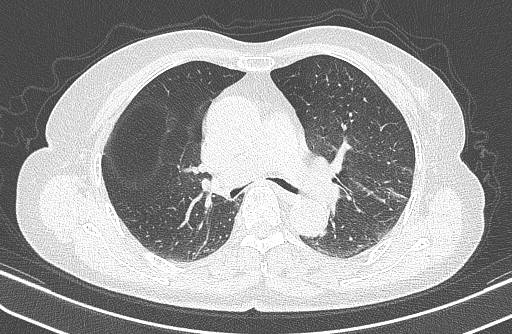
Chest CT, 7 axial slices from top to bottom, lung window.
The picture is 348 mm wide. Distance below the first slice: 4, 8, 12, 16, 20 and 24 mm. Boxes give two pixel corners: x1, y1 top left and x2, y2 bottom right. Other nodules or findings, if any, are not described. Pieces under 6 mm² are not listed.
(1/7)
Nodule within the mid left lung, with aerated lung around it, about 13 by 12 mm in this plane. The tumor is larger on the slices below. Location on the image: x1=387 y1=184 x2=403 y2=201.
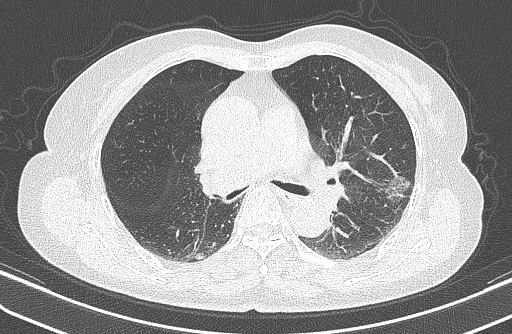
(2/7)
A nodule is seen in the mid left lung; it measures about 20 x 17 mm here.
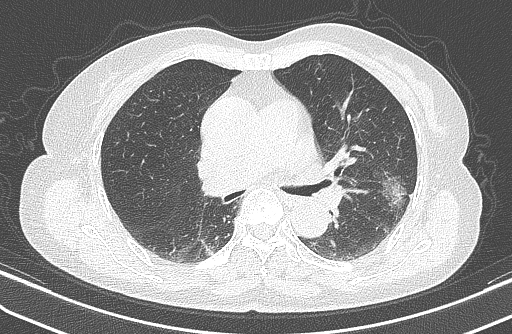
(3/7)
This slice shows a nodule in the mid left lung, surrounded by aerated lung, about 23 by 18 mm.
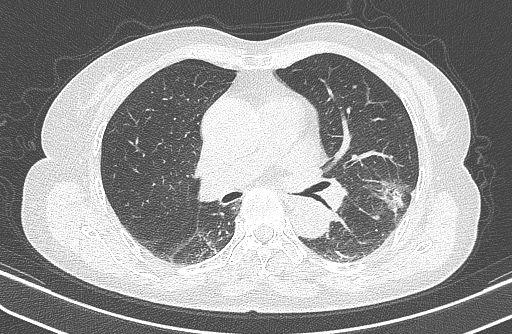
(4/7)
Nodule in the mid left lung, about 26 x 22 mm in this plane.
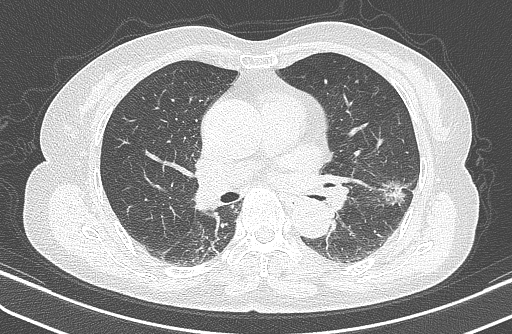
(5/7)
A nodule is seen in the mid left lung, surrounded by aerated lung; it measures about 2.0 x 1.9 cm here.
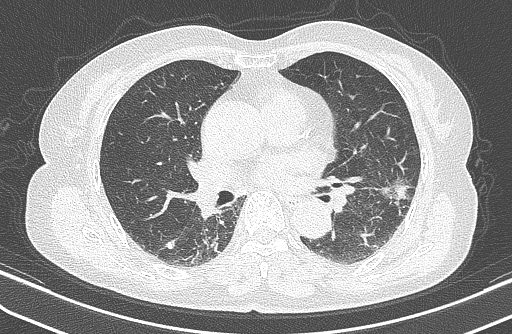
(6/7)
There is a nodule in the left lung, surrounded by aerated lung, measuring about 20 by 18 mm on this slice.
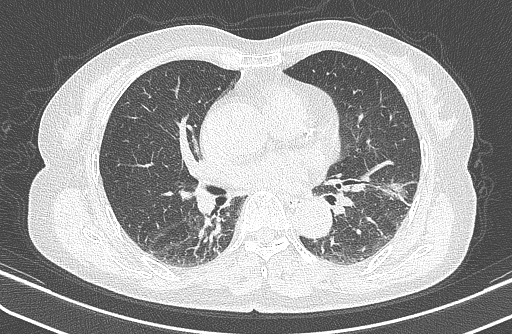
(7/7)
It measures about 2.2 x 1.6 cm on this slice.
Impression: Nodule measuring 2.6 x 2.2 cm on its widest slice and 33 mm from top to bottom, volume about 7.3 mL. Primary lung cancer should be considered.